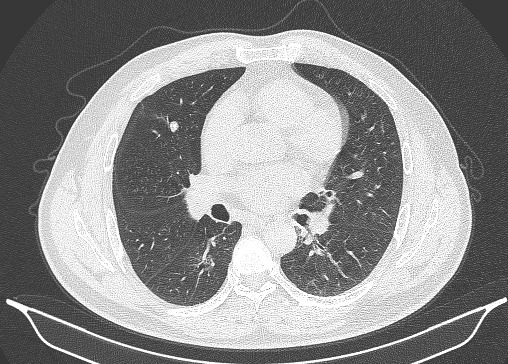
Chest CT, axial slice through the mid lungs, lung window (level -600, width 1500 HU).
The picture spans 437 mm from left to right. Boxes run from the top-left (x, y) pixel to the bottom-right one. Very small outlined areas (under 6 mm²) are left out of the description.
There is a nodule in the mid right lung, toward the back, measuring about 14 by 12 mm on this slice. The tumor is larger on the slices below. Position: (202, 256) to (216, 271).